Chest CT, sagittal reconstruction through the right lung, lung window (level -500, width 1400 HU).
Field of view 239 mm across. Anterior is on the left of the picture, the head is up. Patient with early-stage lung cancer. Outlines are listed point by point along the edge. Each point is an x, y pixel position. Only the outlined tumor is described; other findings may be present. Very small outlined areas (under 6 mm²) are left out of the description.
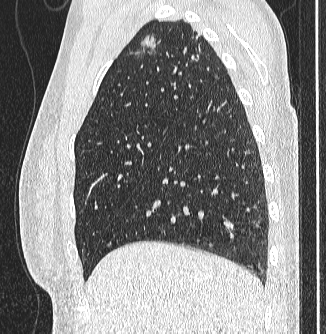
- Findings: Nodule in the upper right lung, surrounded by aerated lung, about 18 by 15 mm in this plane.
- Position: Its edge follows 146,33 154,33 155,35 157,41 157,47 155,48 155,55 153,53 150,53 149,55 148,53 142,52 142,50 140,49 140,41 143,40.
- Impression: This is the known early-stage lung cancer.